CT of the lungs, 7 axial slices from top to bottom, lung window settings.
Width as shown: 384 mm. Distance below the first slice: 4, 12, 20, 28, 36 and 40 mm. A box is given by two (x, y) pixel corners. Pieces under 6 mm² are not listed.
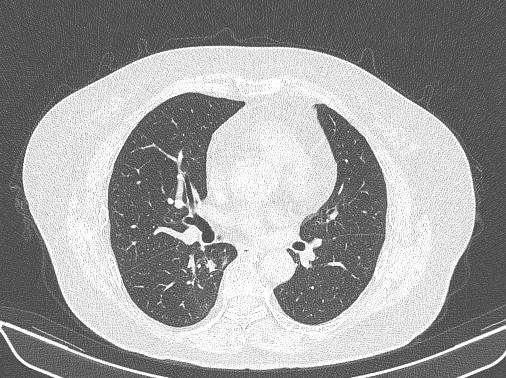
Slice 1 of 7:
A lesion is seen in the mid right lung, posteriorly; it measures about 7 by 7 mm here. This slice lies near the upper end of the tumor. Position: (206, 260)-(214, 268).
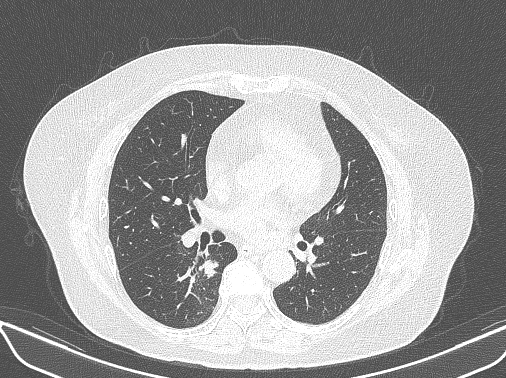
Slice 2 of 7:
It measures about 15 x 13 mm on this slice. This slice lies near the upper end of the tumor. Position: (203, 260)-(220, 276).
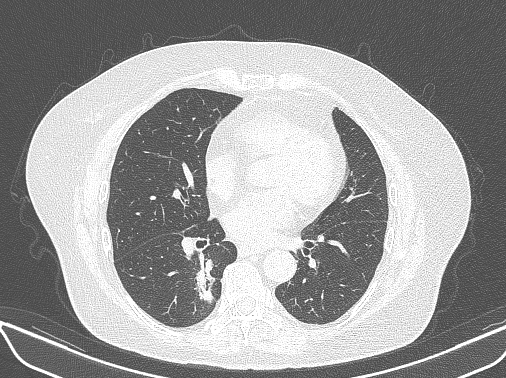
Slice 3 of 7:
At this level it is about 34 x 17 mm. Location on the image: (193, 260)-(217, 303).
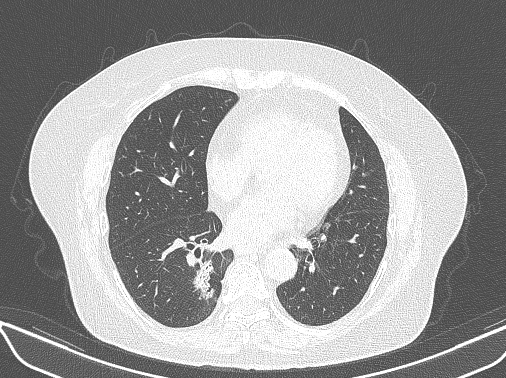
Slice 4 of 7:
The outlined tumor is cut in two separate parts on this slice. The tumor lies in the right lung, posteriorly. Part 1 measures about 31 x 19 mm. Part 2 measures about 5 x 2 mm. Part 1. Position: (193, 260)-(214, 298). Part 2. Location on the image: (189, 264)-(194, 266).
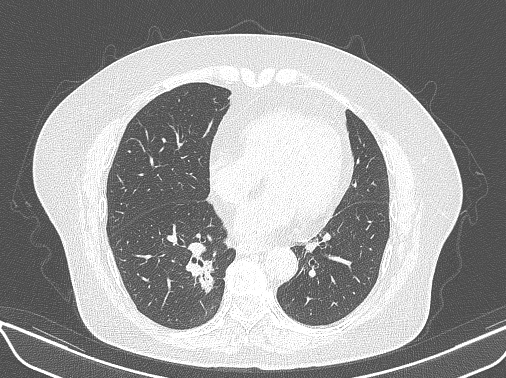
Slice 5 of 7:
There is a solid lesion within the right lung, toward the back, measuring about 2.8 x 2.0 cm on this slice. Position: (185, 260)-(215, 291).
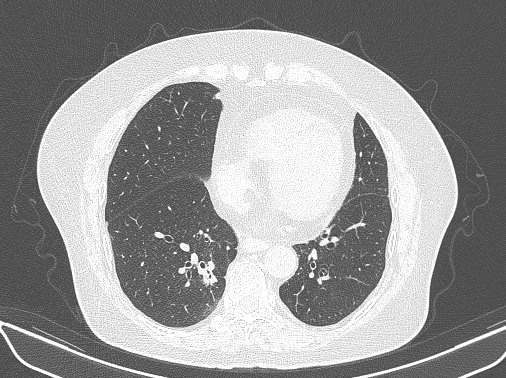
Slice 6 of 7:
A solid lesion is seen in the lower right lung, toward the back; it measures about 2.3 x 1.8 cm here. Location on the image: (195, 261)-(218, 286).
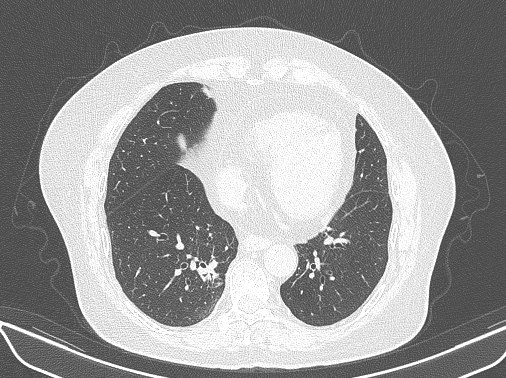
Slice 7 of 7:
At this level it is about 2.3 x 1.9 cm. Its bounding box is (195, 260)-(220, 285).
Summary: The solid mass measures 34 x 17 mm at its widest and spans 60 mm craniocaudally. Suspicious for primary lung cancer.